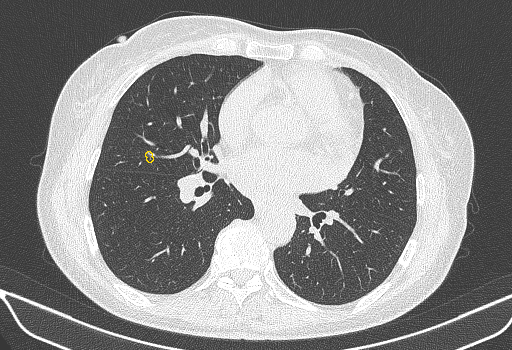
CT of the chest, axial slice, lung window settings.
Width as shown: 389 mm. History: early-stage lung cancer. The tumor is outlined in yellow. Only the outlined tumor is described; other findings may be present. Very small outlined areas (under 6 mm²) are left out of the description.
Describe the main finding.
Nodule in the mid right lung, surrounded by aerated lung, about 8 x 5 mm in this plane. The tumor is larger on the slices below.